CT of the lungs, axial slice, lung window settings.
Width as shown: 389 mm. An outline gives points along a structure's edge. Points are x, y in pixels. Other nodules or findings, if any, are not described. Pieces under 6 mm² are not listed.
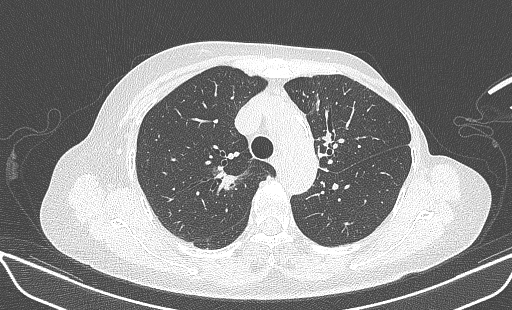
On this image: There is a lesion within the right lung, measuring about 2.8 x 1.8 cm on this slice. Its outline runs through 215,169 225,172 227,176 229,174 231,175 233,174 236,176 246,170 249,172 249,174 247,176 245,175 242,177 239,183 235,187 230,191 227,191 225,188 223,189 219,188 219,185 222,180 215,178 214,173.
IMPRESSION: Concerning for primary lung cancer.